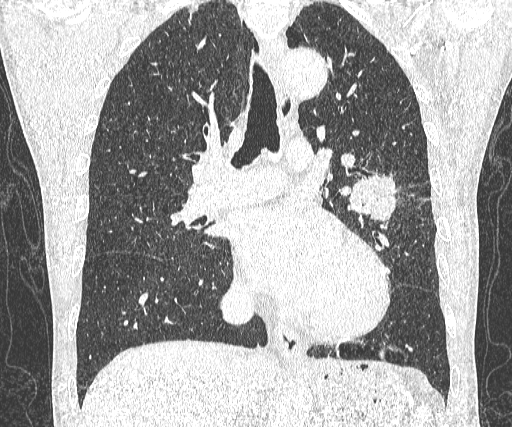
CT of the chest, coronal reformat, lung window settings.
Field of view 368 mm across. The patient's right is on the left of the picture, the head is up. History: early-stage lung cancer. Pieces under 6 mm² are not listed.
- Findings: This plane shows a solid mass within the mid left lung, with aerated lung around it, about 38 by 34 mm.
- Impression: This is the known early-stage lung cancer.